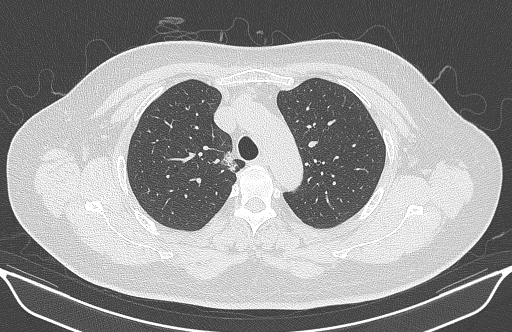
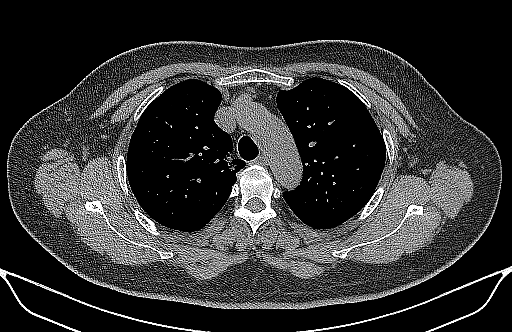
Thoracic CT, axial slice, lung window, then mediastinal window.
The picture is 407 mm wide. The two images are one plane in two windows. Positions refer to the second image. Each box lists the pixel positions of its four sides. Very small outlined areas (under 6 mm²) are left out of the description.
Findings: Nodule in the upper right lung, about 17 x 14 mm in this plane. Its bounding box is left=220, top=152, right=236, bottom=170.
Conclusion: Primary lung cancer should be considered.